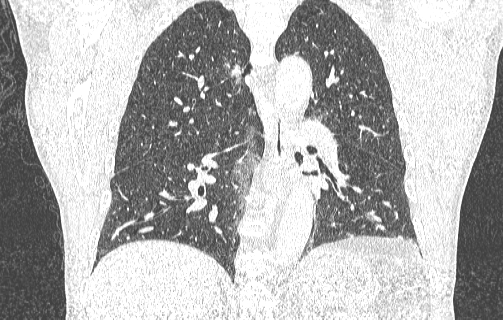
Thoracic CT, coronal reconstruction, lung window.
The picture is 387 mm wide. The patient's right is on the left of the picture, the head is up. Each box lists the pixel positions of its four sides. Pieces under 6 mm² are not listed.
Solid nodule in the upper right lung, about 1.9 x 1.6 cm in this plane. It lies within left=227, top=64, right=244, bottom=83. Concerning for primary lung cancer.